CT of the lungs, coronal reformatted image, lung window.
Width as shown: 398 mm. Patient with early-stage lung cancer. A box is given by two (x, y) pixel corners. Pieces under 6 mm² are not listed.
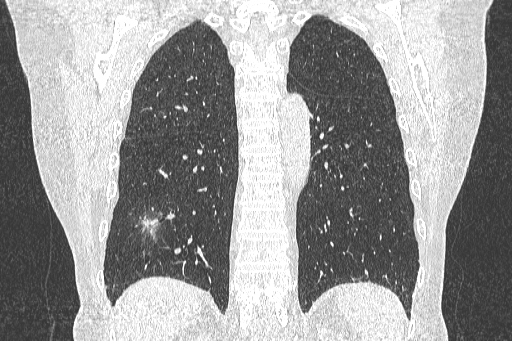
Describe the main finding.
There is a nodule in the lower right lung, surrounded by aerated lung, measuring about 2.0 x 1.7 cm on this plane. This is the known early-stage lung cancer.
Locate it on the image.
It lies within (139, 214)-(159, 237).